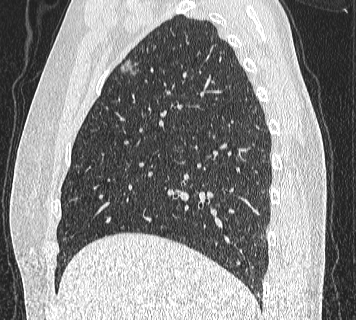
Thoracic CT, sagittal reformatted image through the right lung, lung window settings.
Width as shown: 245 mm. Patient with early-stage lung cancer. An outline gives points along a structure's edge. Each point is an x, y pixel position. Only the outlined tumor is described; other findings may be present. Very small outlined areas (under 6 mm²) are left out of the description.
Findings: A nodule is seen in the upper right lung, toward the front; it measures about 14 by 12 mm here. Its outline runs through (127, 58) (131, 58) (136, 63) (135, 76) (128, 76) (126, 73) (122, 72) (121, 65) (125, 62).
Impression: In keeping with the known early-stage lung cancer.